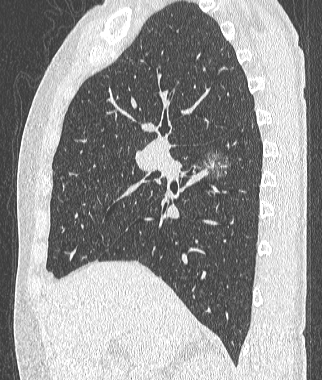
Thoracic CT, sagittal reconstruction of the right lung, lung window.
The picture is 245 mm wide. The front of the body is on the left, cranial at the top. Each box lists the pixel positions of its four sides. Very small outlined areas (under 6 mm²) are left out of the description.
Findings: There is a nodule in the mid right lung, surrounded by aerated lung, toward the back, measuring about 24 by 23 mm on this plane. Position: left=202, top=150, right=230, bottom=178.
Impression: Suspicious for primary lung cancer.